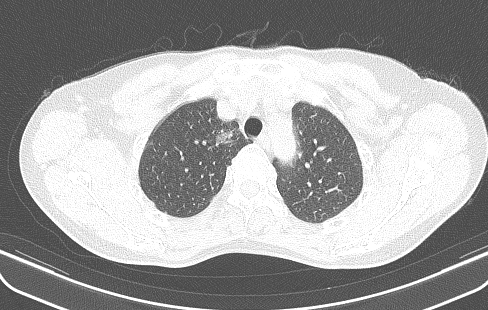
CT of the chest, transverse slice through the upper lungs, lung window settings.
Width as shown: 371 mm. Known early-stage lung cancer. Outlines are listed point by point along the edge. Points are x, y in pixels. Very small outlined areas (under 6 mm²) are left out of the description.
Findings: Nodule within the upper right lung, about 16 x 16 mm in this plane. Its outline runs through (220, 129) (231, 131) (231, 141) (221, 146) (218, 146) (216, 144) (217, 140) (214, 134) (214, 131).
Summary: In keeping with the known early-stage lung cancer.